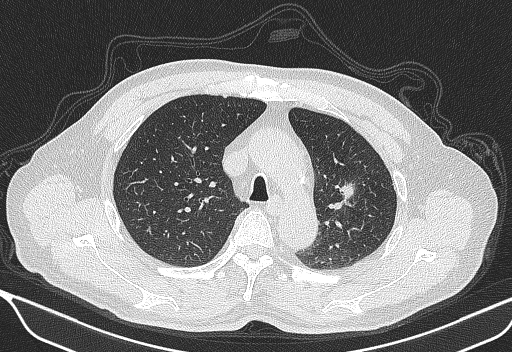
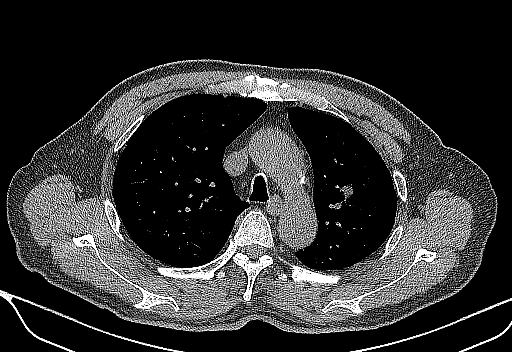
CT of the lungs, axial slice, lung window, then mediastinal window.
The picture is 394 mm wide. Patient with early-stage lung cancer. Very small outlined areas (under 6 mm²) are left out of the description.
There is a solid nodule within the left lung, with aerated lung around it, measuring about 18 by 13 mm on this slice. In keeping with the known early-stage lung cancer.